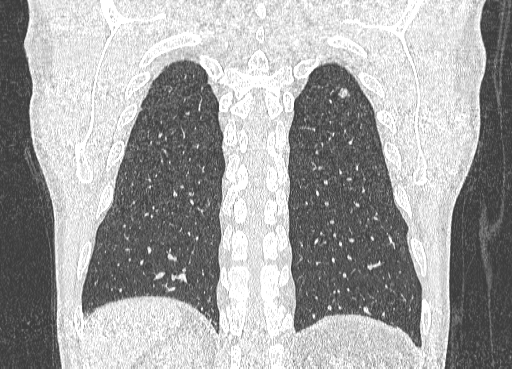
CT of the lungs, coronal reformat, lung window settings.
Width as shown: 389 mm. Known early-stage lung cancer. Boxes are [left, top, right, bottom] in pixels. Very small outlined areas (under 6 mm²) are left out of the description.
FINDINGS: Nodule in the upper left lung, surrounded by aerated lung, about 12 by 10 mm in this plane. Its bounding box is [336, 87, 350, 98].
IMPRESSION: This is the known early-stage lung cancer.